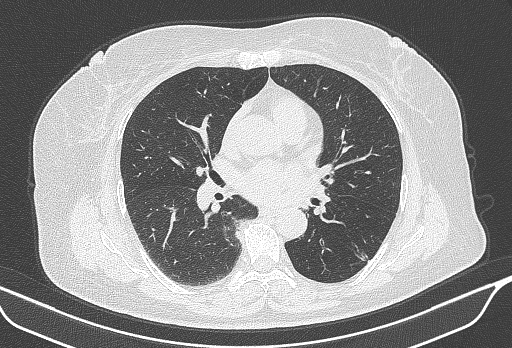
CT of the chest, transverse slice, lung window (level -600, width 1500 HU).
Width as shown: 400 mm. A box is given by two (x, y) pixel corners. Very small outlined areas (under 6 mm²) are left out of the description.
Findings: A lesion is seen in the left lung, surrounded by aerated lung, toward the back; it measures about 5 by 4 mm here. This slice lies near the upper end of the tumor. Location on the image: (360, 256)-(365, 258).